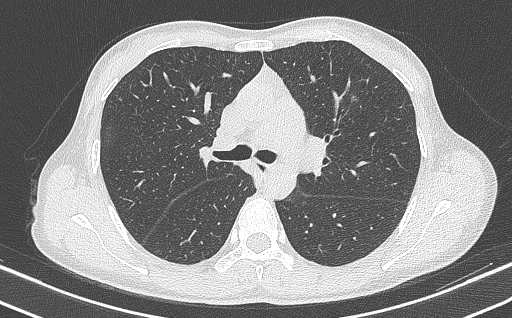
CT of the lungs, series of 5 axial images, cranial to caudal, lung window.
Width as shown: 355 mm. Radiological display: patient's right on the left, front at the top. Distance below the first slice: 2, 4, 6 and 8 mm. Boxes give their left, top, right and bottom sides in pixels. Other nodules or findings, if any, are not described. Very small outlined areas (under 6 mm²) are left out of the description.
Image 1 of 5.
This slice shows a nodule in the left lung, surrounded by aerated lung, anteriorly, about 6 x 6 mm. The tumor is larger on the slices below. It lies within left=351, top=96, right=358, bottom=103.
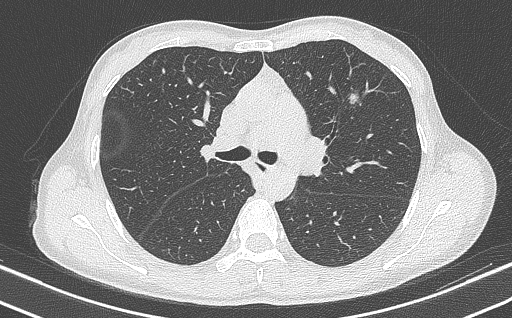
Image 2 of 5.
The nodule measures about 13 by 11 mm here. Its bounding box is left=348, top=91, right=365, bottom=105.
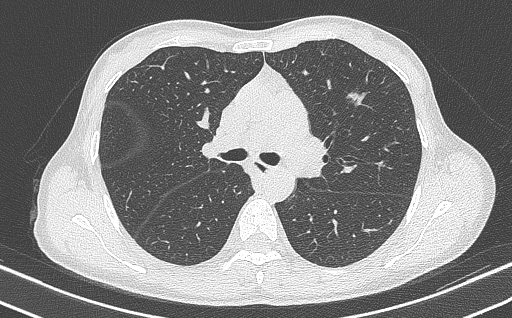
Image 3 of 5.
This slice shows a nodule within the mid left lung, with aerated lung around it, toward the front, about 15 x 13 mm. Position: left=346, top=91, right=367, bottom=109.
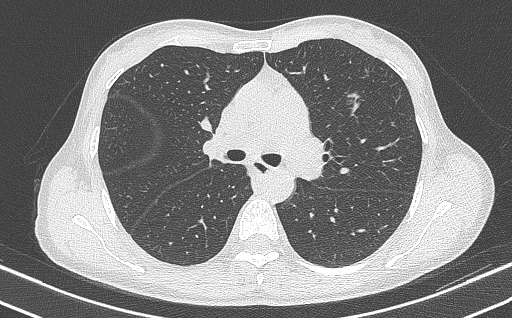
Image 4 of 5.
It measures about 1.4 x 1.2 cm on this slice. Position: left=348, top=93, right=365, bottom=109.
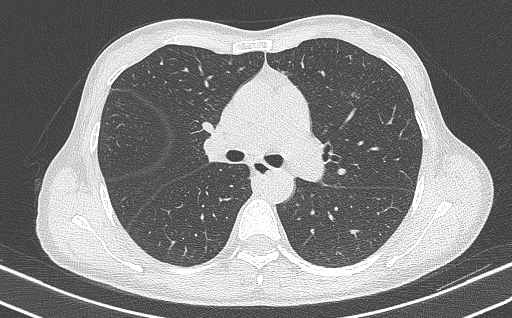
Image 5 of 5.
The nodule measures about 7 x 5 mm here. The tumor is larger on the slices above. Position: left=352, top=93, right=359, bottom=100.
Summary: The nodule measures 1.5 x 1.3 cm at its widest and spans 12 mm craniocaudally. Suspicious for primary lung cancer.